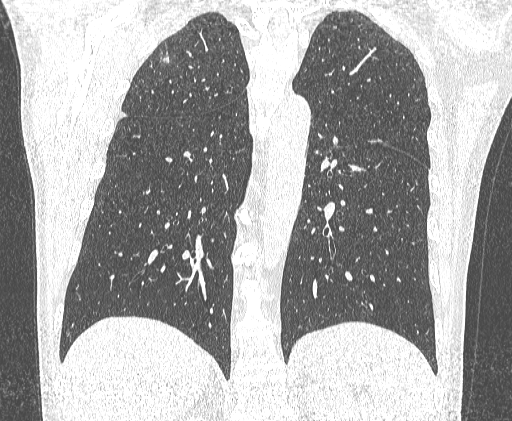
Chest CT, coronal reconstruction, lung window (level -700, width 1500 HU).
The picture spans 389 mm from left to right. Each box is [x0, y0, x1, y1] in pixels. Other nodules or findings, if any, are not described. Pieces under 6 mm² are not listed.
On this image: There is a nodule in the upper right lung, surrounded by aerated lung, measuring about 12 by 11 mm on this plane. Position: [161, 53, 174, 65].
IMPRESSION: Primary lung cancer should be considered.